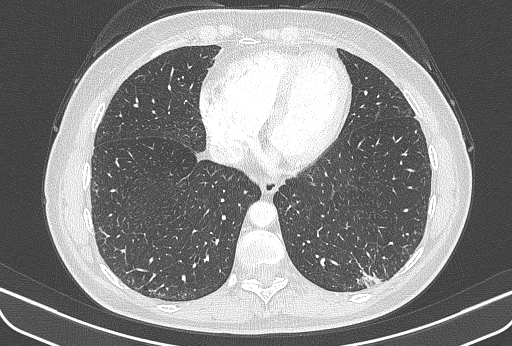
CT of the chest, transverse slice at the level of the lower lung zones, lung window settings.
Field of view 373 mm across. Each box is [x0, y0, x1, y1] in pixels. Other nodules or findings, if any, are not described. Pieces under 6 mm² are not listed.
Findings: Two separate areas of tumor are outlined on this slice. The tumor lies within the lower left lung, toward the back. Part 1 measures about 7 by 7 mm. Part 2 measures about 5 by 5 mm. The tumor is larger on the slices above. Part 1. Its bounding box is [362, 281, 371, 289]. Part 2. It lies within [359, 273, 365, 278].